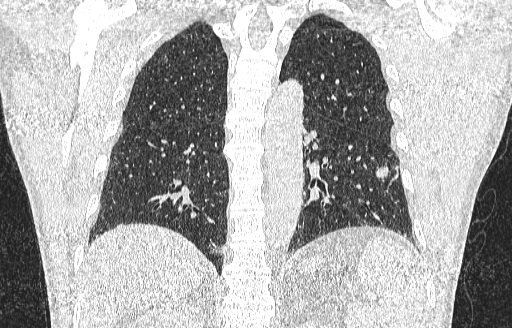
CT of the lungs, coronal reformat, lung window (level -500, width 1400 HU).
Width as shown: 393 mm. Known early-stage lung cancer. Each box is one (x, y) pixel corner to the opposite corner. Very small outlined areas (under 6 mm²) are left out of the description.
There is a nodule in the lower left lung, surrounded by aerated lung, measuring about 12 by 10 mm on this plane. It lies within (376, 164) to (387, 177). In keeping with the known early-stage lung cancer.